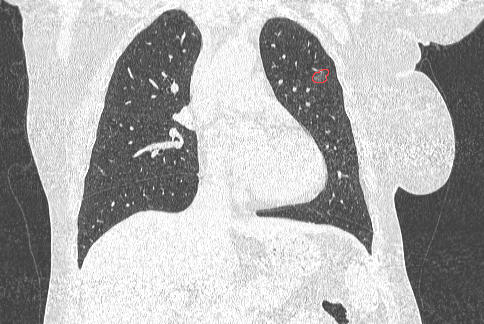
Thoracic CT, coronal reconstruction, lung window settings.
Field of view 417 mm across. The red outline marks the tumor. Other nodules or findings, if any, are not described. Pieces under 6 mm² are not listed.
On this image: This plane shows a nodule within the upper left lung, with aerated lung around it, about 1.5 x 1.0 cm.
IMPRESSION: Primary lung cancer should be considered.